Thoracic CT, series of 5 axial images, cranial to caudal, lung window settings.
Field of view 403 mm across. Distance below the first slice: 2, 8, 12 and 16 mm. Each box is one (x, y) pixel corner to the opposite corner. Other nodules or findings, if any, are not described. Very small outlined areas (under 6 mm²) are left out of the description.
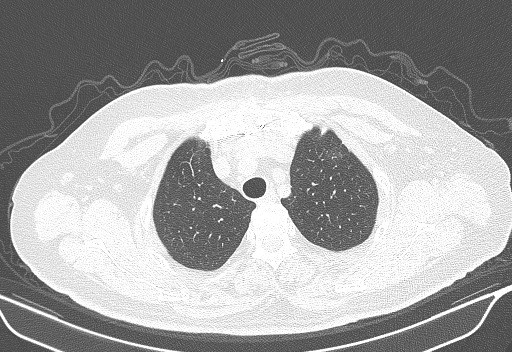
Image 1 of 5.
This slice shows a nodule in the upper left lung, surrounded by aerated lung, anteriorly, about 1.1 x 1.0 cm. This slice lies near the upper end of the tumor. It lies within (330, 150) to (341, 161).
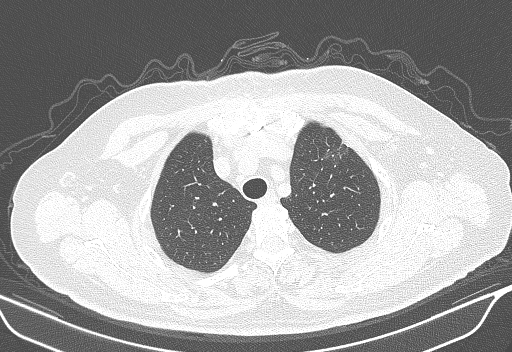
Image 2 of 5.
At this level it is about 18 by 13 mm. Location on the image: (325, 146) to (344, 164).
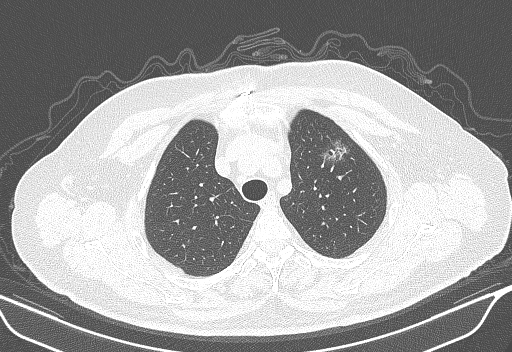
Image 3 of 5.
The nodule measures about 24 by 18 mm here. Location on the image: (320, 141) to (348, 163).
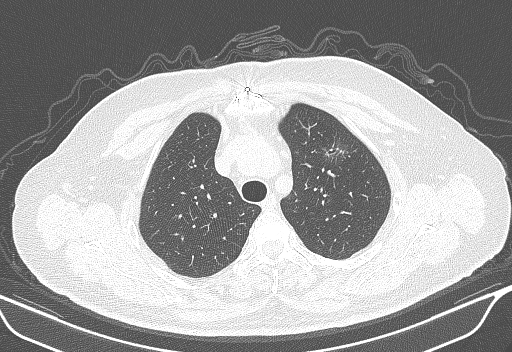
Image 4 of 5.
At this level it is about 1.9 x 1.5 cm. It lies within (323, 144) to (346, 160).
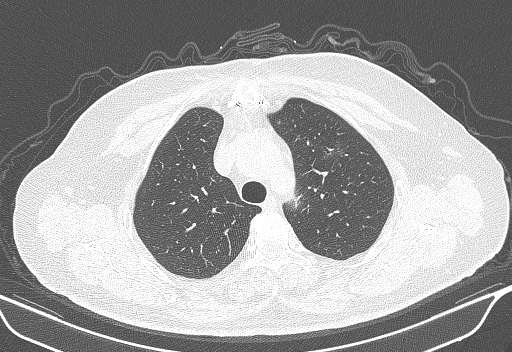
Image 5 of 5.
The nodule measures about 16 by 12 mm here. It lies within (325, 144) to (343, 157).
Conclusion: Nodule measuring 2.4 x 1.8 cm on its widest slice and 19 mm from top to bottom, volume about 3.3 mL. Suspicious for primary lung cancer.